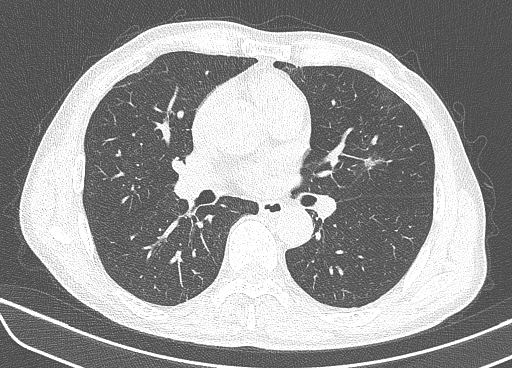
Chest CT, axial image through the mid lungs, lung window (level -700, width 1500 HU).
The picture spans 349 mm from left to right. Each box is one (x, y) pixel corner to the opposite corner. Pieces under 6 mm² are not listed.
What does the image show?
A nodule is seen within the mid left lung, with aerated lung around it; it measures about 13 by 10 mm here. Concerning for primary lung cancer.
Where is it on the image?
Position: (364, 157) to (382, 170).